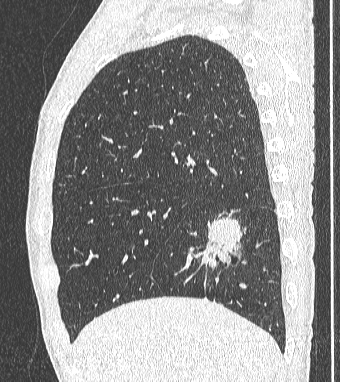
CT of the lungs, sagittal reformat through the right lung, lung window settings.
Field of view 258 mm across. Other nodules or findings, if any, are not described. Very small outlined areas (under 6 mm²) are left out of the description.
Description: There is a solid mass in the lower right lung, surrounded by aerated lung, posteriorly, measuring about 44 x 33 mm on this plane.
Impression: Primary lung cancer should be considered.